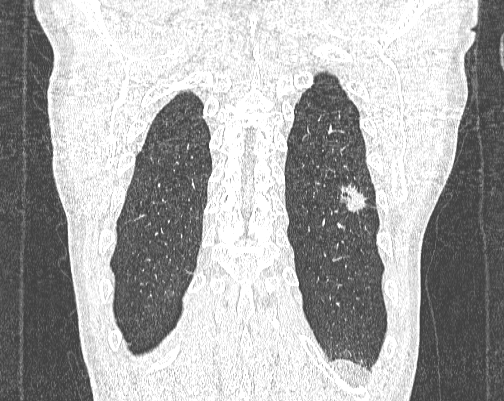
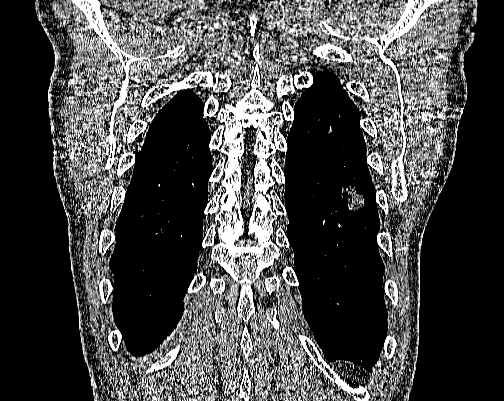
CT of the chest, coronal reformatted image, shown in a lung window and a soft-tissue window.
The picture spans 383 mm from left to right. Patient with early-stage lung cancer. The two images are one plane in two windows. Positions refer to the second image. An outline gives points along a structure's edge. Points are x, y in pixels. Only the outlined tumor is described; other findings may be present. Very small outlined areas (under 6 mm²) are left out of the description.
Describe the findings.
This plane shows a solid nodule within the mid left lung, with aerated lung around it, about 25 by 21 mm. In keeping with the known early-stage lung cancer.
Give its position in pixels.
Its outline runs through 349,183 354,183 354,186 359,192 365,193 365,200 367,201 367,207 361,208 359,212 350,212 349,208 345,207 345,201 341,200 338,196 340,191 343,190 345,187 347,187.